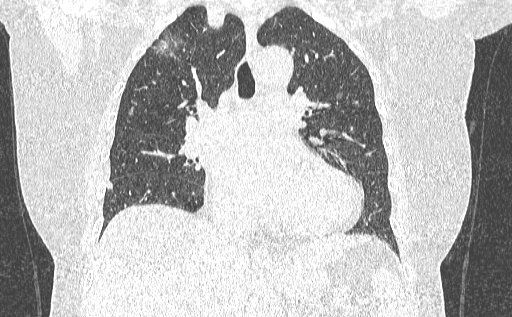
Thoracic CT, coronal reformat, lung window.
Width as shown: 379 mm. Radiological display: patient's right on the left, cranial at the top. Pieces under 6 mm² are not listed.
FINDINGS: Lesion in the upper right lung, about 2.3 x 2.2 cm in this plane.
IMPRESSION: Concerning for primary lung cancer.